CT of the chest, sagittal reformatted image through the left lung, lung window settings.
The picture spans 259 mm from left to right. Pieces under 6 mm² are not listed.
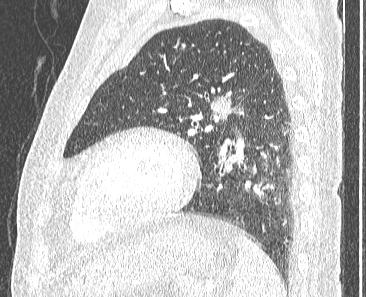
Findings: Solid nodule in the mid left lung, surrounded by aerated lung, about 22 by 21 mm in this plane.
Summary: Suspicious for primary lung cancer.